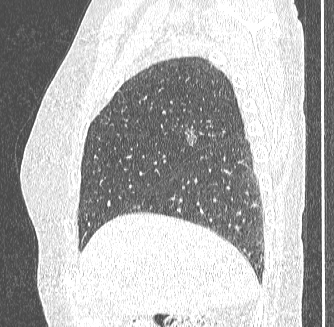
Thoracic CT, sagittal reformat through the right lung, lung window settings.
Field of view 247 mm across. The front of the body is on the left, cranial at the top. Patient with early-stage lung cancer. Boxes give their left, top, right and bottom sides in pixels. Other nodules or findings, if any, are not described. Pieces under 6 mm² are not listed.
This plane shows a nodule within the mid right lung, with aerated lung around it, about 13 x 10 mm. It lies within left=185, top=127, right=197, bottom=142. In keeping with the known early-stage lung cancer.